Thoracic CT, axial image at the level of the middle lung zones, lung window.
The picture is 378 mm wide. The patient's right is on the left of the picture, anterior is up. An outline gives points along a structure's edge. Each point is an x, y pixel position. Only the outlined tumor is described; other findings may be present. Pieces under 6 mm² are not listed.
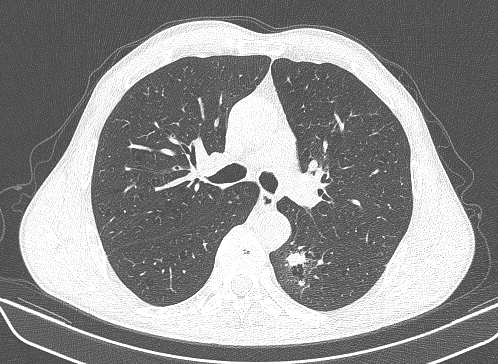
There is a nodule in the mid left lung, toward the back, measuring about 17 by 13 mm on this slice. Outline: 301,247 305,251 304,262 301,264 288,263 285,260 285,258 289,253 291,251 296,251. Suspicious for primary lung cancer.